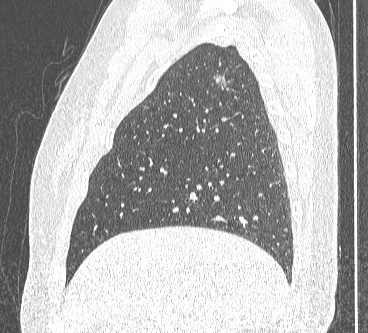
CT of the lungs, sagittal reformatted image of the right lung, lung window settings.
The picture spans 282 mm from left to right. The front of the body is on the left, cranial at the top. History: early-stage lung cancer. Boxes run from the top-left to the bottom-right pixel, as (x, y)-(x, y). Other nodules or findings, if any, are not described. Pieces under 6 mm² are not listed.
On this image: There is a nodule within the upper right lung, with aerated lung around it, measuring about 14 x 12 mm on this plane. Location on the image: (213, 73)-(226, 88).
Conclusion: This is the known early-stage lung cancer.